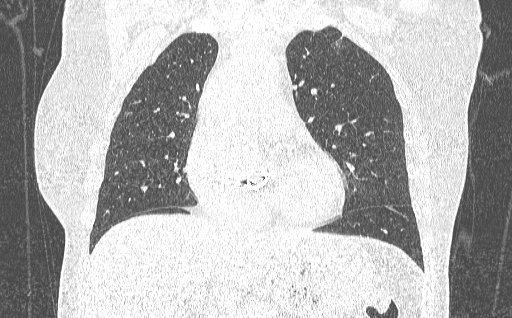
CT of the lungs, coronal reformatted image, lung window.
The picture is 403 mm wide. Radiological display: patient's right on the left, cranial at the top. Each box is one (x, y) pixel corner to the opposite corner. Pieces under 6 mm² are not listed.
Nodule within the upper left lung, with aerated lung around it, about 7 x 6 mm in this plane. Only the margin of the tumor lies in this plane. Position: (335, 41) to (342, 47).